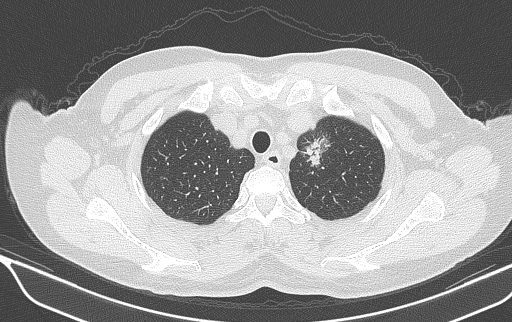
Chest CT, axial image through the upper lungs, lung window settings.
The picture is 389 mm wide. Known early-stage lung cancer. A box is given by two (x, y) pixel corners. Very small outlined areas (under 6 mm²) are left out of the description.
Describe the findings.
This slice shows a lesion within the upper left lung, about 2.6 x 1.8 cm. This is the known early-stage lung cancer.
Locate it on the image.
Location on the image: (303, 137)-(329, 167).